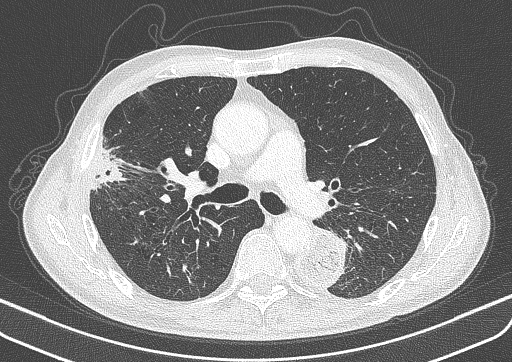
CT of the chest, axial slice, lung window.
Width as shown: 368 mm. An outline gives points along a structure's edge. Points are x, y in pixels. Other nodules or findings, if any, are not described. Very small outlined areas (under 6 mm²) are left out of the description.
{"findings": "A lesion is seen in the mid right lung; it measures about 2.9 x 2.4 cm here.", "position": "Its edge follows (110, 150) (118, 154) (118, 159) (116, 161) (116, 168) (120, 174) (120, 177) (117, 180) (109, 181) (108, 183) (105, 184) (101, 183) (97, 184) (95, 186) (94, 182) (95, 173) (93, 172) (93, 170) (95, 169) (94, 165) (97, 162) (96, 153).", "impression": "Suspicious for primary lung cancer."}